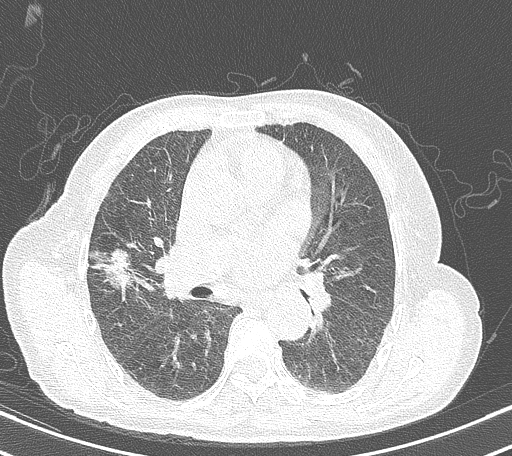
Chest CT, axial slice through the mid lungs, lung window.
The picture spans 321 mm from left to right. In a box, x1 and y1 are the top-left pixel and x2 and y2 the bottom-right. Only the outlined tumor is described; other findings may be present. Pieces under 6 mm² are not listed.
Description: This slice shows a solid nodule in the mid right lung, surrounded by aerated lung, about 28 by 18 mm. Its bounding box is x1=105 y1=248 x2=132 y2=291.
IMPRESSION: Concerning for primary lung cancer.